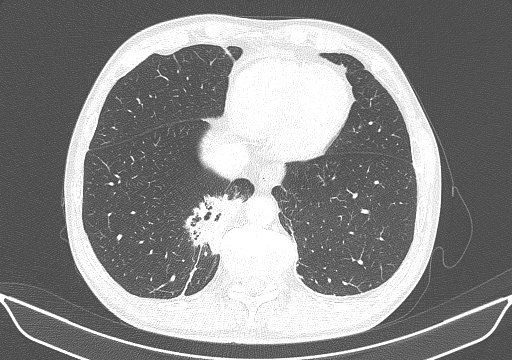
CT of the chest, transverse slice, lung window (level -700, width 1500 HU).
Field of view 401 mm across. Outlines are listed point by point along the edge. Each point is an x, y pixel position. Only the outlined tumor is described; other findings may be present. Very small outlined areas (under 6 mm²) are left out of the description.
Description: This slice shows a solid mass within the lower right lung, about 51 by 39 mm. Its edge follows 219,193 226,194 232,199 239,199 241,205 237,210 237,214 225,230 221,248 218,251 210,251 201,244 195,245 193,243 187,231 185,219 195,210 197,205 202,203 205,196 215,196.
IMPRESSION: Suspicious for primary lung cancer.